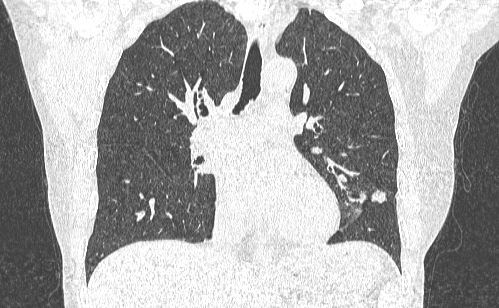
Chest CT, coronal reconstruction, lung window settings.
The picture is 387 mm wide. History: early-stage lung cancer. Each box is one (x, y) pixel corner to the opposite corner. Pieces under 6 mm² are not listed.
A nodule is seen in the lower left lung, surrounded by aerated lung; it measures about 15 by 14 mm here. It lies within (369, 190) to (385, 207). This is the known early-stage lung cancer.